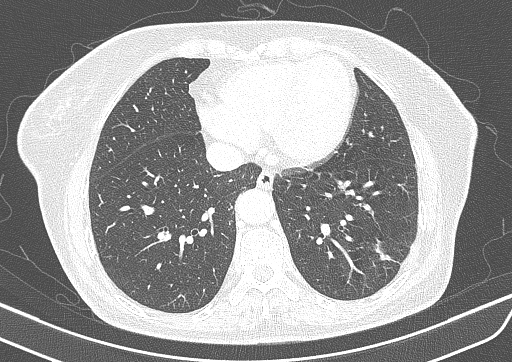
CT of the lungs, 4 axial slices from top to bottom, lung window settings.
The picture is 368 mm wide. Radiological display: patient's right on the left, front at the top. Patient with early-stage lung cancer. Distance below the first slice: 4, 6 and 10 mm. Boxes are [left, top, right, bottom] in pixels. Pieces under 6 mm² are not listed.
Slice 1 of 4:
Four separate areas of tumor are outlined on this slice. The tumor lies in the lower left lung, surrounded by aerated lung, toward the back. Part 1 measures about 1.2 x 1.0 cm. Part 2 measures about 8 by 5 mm. Part 3 measures about 4 x 4 mm. Part 4 measures about 4 by 4 mm. The tumor is larger on the slices below. Part 1. It lies within [376, 249, 389, 262]. Part 2. Its bounding box is [376, 242, 385, 247]. Part 3. Its bounding box is [370, 246, 373, 249]. Part 4. It lies within [388, 244, 391, 247].
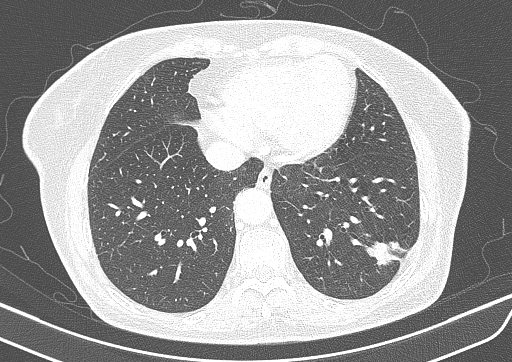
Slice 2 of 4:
There is a solid nodule in the lower left lung, posteriorly, measuring about 3.0 x 1.8 cm on this slice.
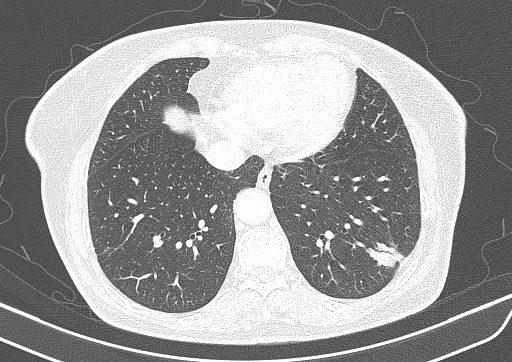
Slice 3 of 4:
The solid nodule measures about 2.7 x 1.8 cm here.
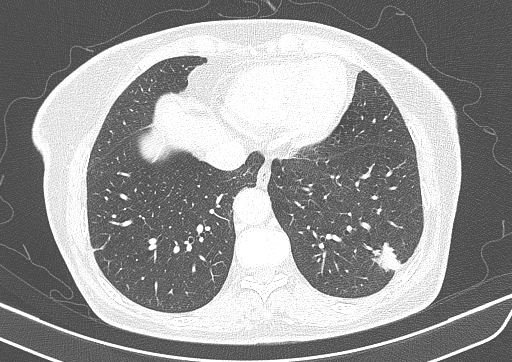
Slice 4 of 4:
It measures about 24 by 20 mm on this slice.
Impression: Solid nodule measuring 3.0 x 1.8 cm on its widest slice and 17 mm from top to bottom, volume about 3.9 mL. This is the known early-stage lung cancer.